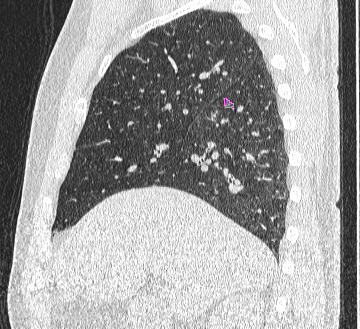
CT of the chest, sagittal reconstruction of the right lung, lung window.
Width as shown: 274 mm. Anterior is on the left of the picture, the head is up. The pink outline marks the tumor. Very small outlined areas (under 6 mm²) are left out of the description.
Nodule in the mid right lung, surrounded by aerated lung, toward the back, about 8 by 5 mm in this plane. Primary lung cancer should be considered.